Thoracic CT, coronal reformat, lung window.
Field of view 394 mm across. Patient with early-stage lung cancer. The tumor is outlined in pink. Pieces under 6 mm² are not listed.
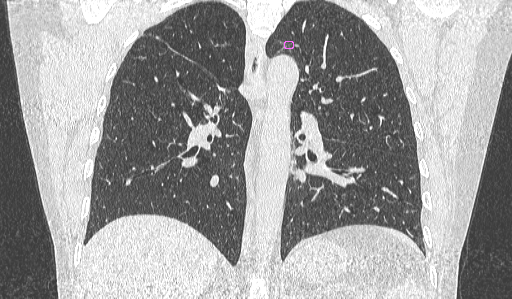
Description: There is a nodule in the upper left lung, measuring about 7 x 6 mm on this plane. This plane passes near the tumor's edge.